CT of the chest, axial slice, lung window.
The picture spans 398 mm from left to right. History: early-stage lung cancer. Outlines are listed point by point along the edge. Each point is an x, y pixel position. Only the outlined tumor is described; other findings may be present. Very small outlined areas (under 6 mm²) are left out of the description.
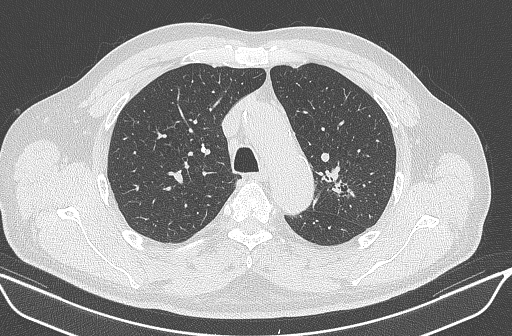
FINDINGS: A mass is seen in the left lung, surrounded by aerated lung; it measures about 30 by 23 mm here. Outline: 337,165 341,166 340,172 338,175 342,179 342,183 348,185 354,191 355,193 354,196 346,198 336,194 332,190 328,191 326,189 328,183 322,181 322,176 330,168 332,167 335,168.
IMPRESSION: In keeping with the known early-stage lung cancer.